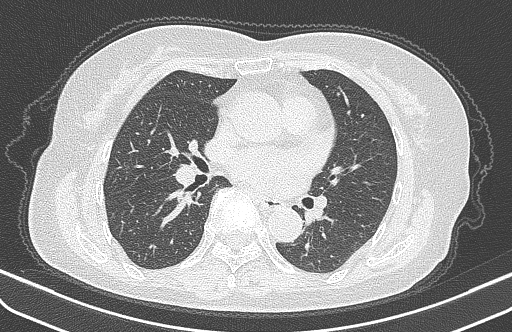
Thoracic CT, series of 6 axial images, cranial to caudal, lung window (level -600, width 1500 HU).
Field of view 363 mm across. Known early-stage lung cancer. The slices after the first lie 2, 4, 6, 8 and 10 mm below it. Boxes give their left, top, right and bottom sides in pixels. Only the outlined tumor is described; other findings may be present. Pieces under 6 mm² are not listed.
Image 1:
There is a nodule in the mid right lung, surrounded by aerated lung, measuring about 8 by 6 mm on this slice. The tumor is larger on the slices below. Position: left=119, top=162, right=127, bottom=170.
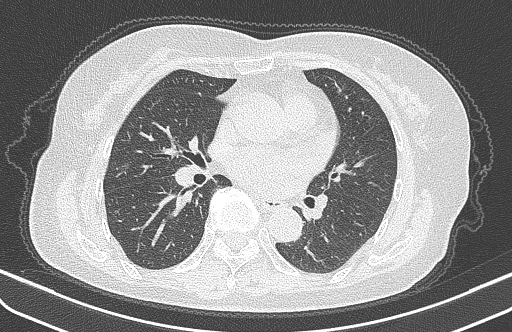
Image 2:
It measures about 12 x 8 mm on this slice. Position: left=117, top=158, right=127, bottom=173.
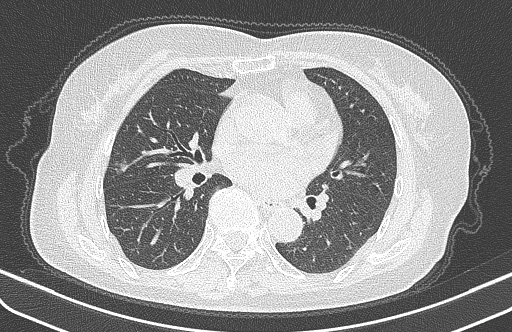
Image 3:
At this level it is about 14 by 11 mm. Position: left=115, top=157, right=129, bottom=175.
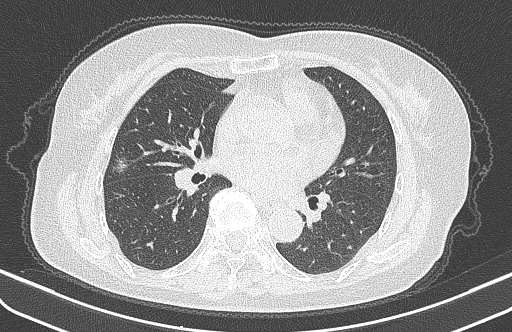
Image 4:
There is a nodule in the right lung, surrounded by aerated lung, measuring about 14 by 11 mm on this slice. It lies within left=113, top=157, right=128, bottom=173.
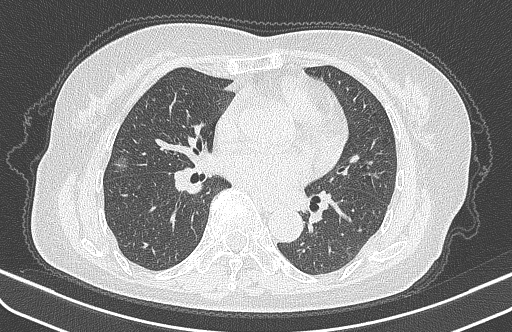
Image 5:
At this level it is about 13 x 11 mm. It lies within left=115, top=157, right=129, bottom=174.
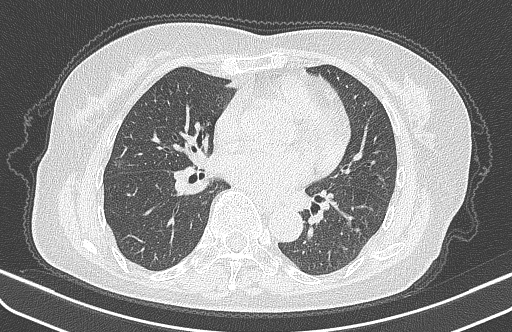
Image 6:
At this level it is about 8 x 6 mm. The tumor is larger on the slices above. It lies within left=117, top=163, right=126, bottom=172.
Impression: Nodule measuring 14 by 11 mm on its widest slice and 13 mm from top to bottom, volume about 0.83 mL. This is the known early-stage lung cancer.